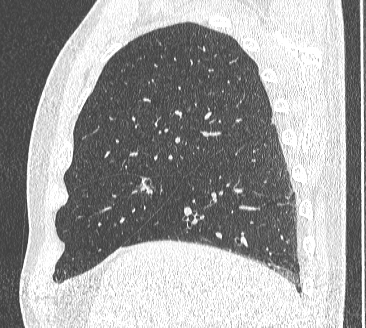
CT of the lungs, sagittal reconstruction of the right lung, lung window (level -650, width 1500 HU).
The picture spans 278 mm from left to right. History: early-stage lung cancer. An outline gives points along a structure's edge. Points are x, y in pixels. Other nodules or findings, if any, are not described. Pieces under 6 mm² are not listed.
A nodule is seen within the right lung, with aerated lung around it; it measures about 1.7 x 1.5 cm here. Its edge follows (143, 175) (149, 176) (151, 179) (151, 183) (153, 186) (152, 195) (150, 195) (150, 193) (146, 192) (145, 190) (142, 190) (140, 192) (136, 191) (137, 184) (142, 181). In keeping with the known early-stage lung cancer.